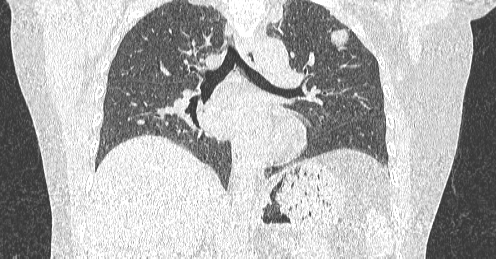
CT of the lungs, coronal reconstruction, lung window settings.
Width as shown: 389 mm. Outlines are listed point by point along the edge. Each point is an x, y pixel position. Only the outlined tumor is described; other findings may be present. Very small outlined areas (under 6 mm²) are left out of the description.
Description: There is a solid nodule within the upper left lung, with aerated lung around it, measuring about 17 by 16 mm on this plane. Its outline runs through 338,28 344,29 344,31 347,32 348,34 348,41 346,42 344,47 335,47 331,41 330,32 332,32 334,29.
Conclusion: Primary lung cancer should be considered.